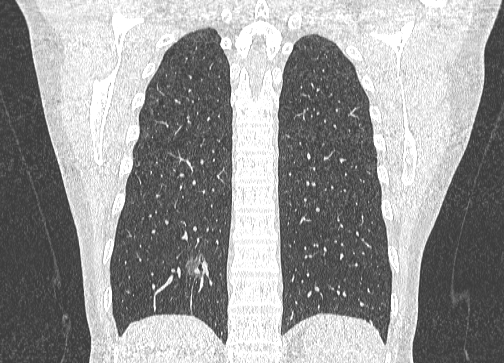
Chest CT, coronal reformat, lung window (level -600, width 1600 HU).
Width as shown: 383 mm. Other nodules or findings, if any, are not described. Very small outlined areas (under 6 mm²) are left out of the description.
FINDINGS: Nodule in the lower right lung, surrounded by aerated lung, about 22 x 21 mm in this plane.
Impression: Primary lung cancer should be considered.